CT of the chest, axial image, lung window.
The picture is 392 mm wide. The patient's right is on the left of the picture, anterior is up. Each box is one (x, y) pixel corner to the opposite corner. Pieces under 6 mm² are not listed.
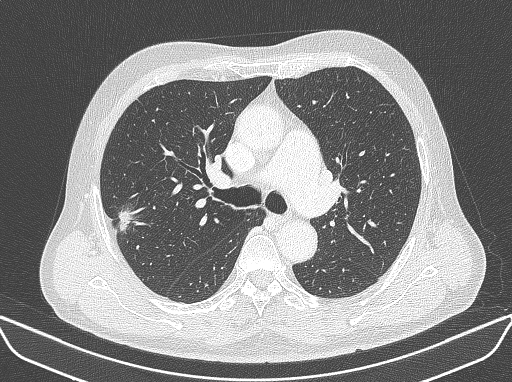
A nodule is seen within the right lung, with aerated lung around it; it measures about 22 x 17 mm here. Location on the image: (117, 206) to (138, 232). Primary lung cancer should be considered.